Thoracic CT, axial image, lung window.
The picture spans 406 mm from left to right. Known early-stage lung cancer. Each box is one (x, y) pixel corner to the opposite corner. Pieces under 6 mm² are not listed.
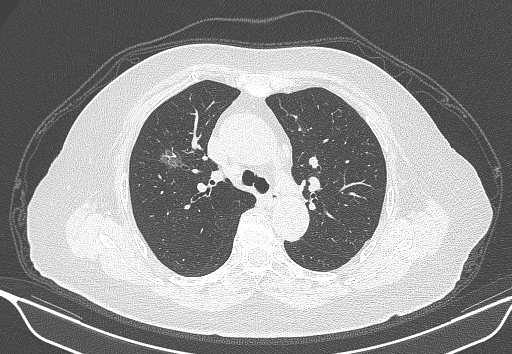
There is a nodule within the right lung, with aerated lung around it, measuring about 19 x 16 mm on this slice. It lies within (161, 149) to (181, 168). This is the known early-stage lung cancer.